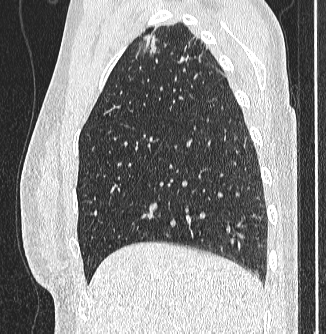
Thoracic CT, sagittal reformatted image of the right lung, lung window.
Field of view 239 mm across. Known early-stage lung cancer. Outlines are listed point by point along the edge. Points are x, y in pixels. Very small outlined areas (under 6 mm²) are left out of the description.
There is a nodule in the upper right lung, surrounded by aerated lung, measuring about 20 x 15 mm on this plane. Its edge follows 147,33 155,34 157,38 157,43 160,48 157,55 155,55 153,59 151,59 148,55 143,55 143,52 140,48 140,41 142,40 143,37 146,36. This is the known early-stage lung cancer.